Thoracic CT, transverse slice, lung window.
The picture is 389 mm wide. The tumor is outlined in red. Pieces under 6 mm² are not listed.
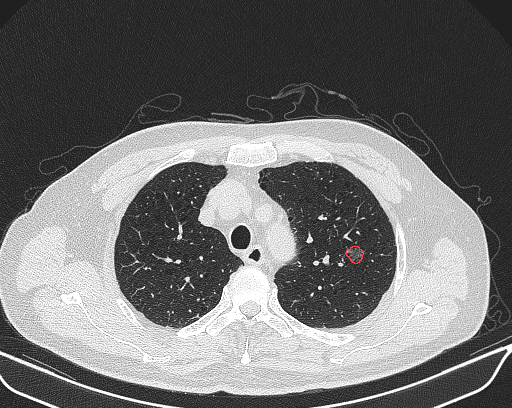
Findings: A nodule is seen in the upper left lung, surrounded by aerated lung; it measures about 12 x 12 mm here.
IMPRESSION: Primary lung cancer should be considered.